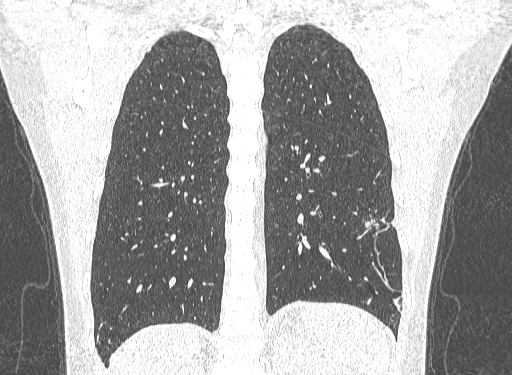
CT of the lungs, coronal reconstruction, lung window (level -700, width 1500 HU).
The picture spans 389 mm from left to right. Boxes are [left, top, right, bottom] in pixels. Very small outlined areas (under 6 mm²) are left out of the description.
FINDINGS: This plane shows a nodule within the left lung, with aerated lung around it, about 14 x 11 mm. Position: [366, 218, 382, 229].
IMPRESSION: Primary lung cancer should be considered.